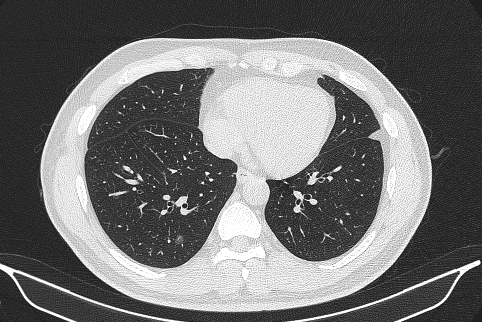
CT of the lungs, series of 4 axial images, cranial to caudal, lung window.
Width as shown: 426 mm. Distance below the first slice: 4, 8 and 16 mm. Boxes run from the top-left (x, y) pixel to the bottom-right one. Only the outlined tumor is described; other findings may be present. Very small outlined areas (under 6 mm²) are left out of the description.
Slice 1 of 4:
A nodule is seen in the lower right lung, surrounded by aerated lung, posteriorly; it measures about 9 x 7 mm here. The tumor is larger on the slices below. It lies within (176, 235) to (183, 244).
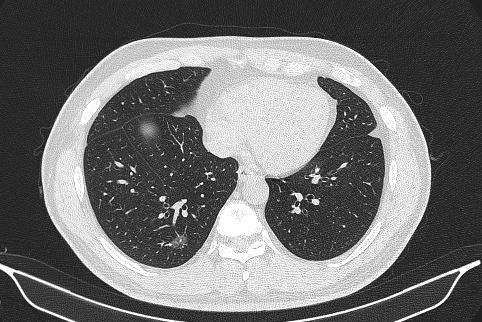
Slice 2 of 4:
At this level it is about 17 x 13 mm. Position: (171, 234) to (188, 248).
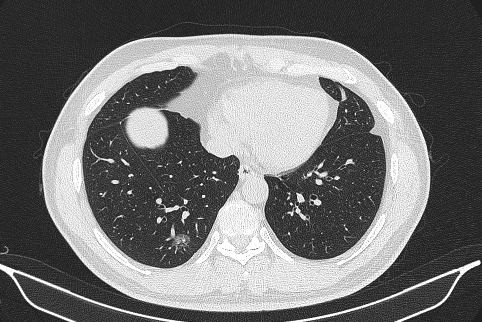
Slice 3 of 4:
The nodule measures about 19 by 15 mm here. Position: (170, 233) to (190, 250).
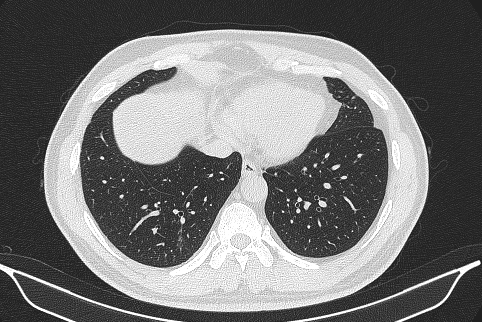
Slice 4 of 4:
At this level it is about 12 x 10 mm. Its bounding box is (177, 236) to (185, 247).
Conclusion: The nodule measures 19 by 15 mm at its widest and spans 21 mm craniocaudally. Suspicious for primary lung cancer.